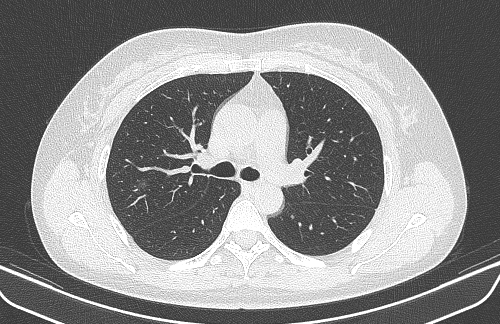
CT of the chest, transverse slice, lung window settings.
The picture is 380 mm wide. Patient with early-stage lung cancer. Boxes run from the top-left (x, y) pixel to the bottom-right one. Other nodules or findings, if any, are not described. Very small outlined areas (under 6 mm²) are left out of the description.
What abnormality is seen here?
There is a nodule within the right lung, with aerated lung around it, measuring about 1.4 x 1.2 cm on this slice. This slice lies near the upper end of the tumor.
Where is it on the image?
Its bounding box is (132, 178) to (147, 193).